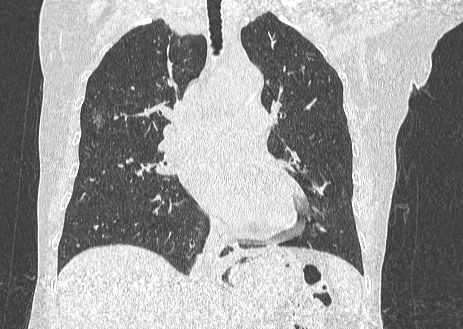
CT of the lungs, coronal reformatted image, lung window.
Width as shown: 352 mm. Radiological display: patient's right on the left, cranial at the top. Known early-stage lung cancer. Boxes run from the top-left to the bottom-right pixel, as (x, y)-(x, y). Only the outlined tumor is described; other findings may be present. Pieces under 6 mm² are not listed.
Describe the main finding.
This plane shows a nodule within the mid right lung, with aerated lung around it, about 18 by 13 mm. This is the known early-stage lung cancer.
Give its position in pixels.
It lies within (92, 107)-(105, 128).